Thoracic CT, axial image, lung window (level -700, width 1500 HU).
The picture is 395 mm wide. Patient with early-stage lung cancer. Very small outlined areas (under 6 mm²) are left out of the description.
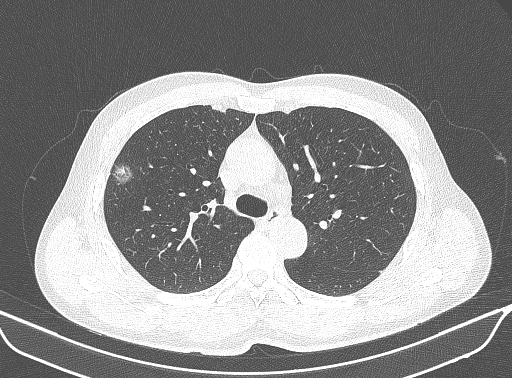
Findings: There is a nodule within the right lung, measuring about 18 by 18 mm on this slice.
IMPRESSION: In keeping with the known early-stage lung cancer.